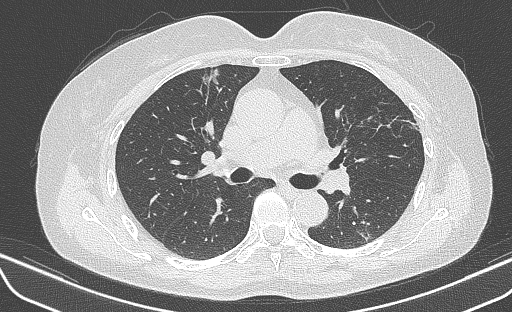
CT of the chest, axial slice, lung window.
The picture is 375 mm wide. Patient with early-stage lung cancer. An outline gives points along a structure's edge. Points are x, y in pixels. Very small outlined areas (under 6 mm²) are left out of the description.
This slice shows a nodule in the right lung, anteriorly, about 16 x 14 mm. Outline: 214,67 218,71 220,71 218,77 219,85 215,86 214,82 211,82 209,85 203,84 203,76. This is the known early-stage lung cancer.